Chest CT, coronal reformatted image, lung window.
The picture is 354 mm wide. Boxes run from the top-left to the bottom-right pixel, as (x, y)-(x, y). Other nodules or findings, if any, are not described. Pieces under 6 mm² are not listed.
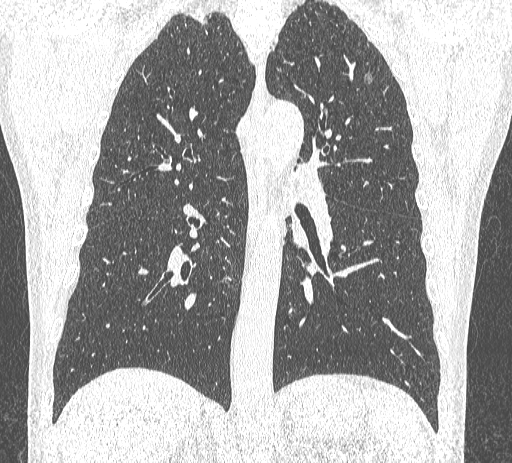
On this image: This plane shows a nodule in the upper left lung, surrounded by aerated lung, about 8 by 7 mm. This plane passes near the tumor's edge. Location on the image: (365, 71)-(373, 81).